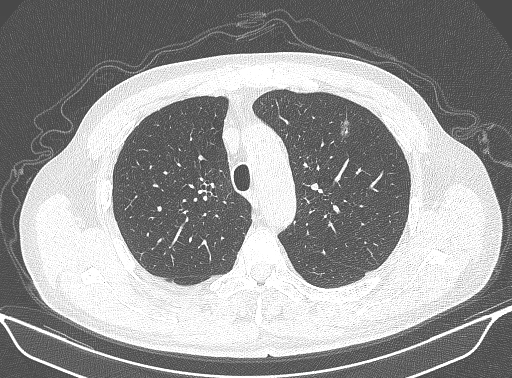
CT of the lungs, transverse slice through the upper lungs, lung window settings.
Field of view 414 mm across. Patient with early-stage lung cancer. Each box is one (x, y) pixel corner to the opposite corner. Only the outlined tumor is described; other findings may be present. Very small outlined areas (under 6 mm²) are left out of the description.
FINDINGS: Nodule in the upper left lung, surrounded by aerated lung, anteriorly, about 15 by 10 mm in this plane. Position: (340, 120) to (350, 137).
Impression: This is the known early-stage lung cancer.